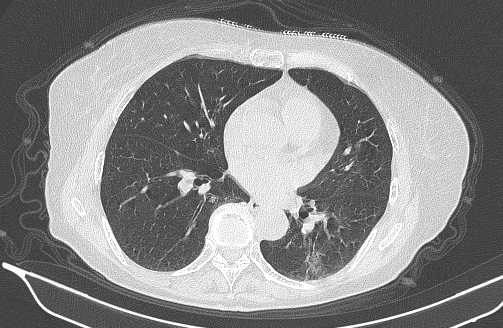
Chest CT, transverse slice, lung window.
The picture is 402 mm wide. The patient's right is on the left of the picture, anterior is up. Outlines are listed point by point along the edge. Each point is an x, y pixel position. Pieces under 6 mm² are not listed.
Description: There is a nodule in the left lung, surrounded by aerated lung, posteriorly, measuring about 19 x 15 mm on this slice. Its edge follows (315, 251) (319, 251) (320, 254) (318, 257) (320, 260) (322, 260) (324, 262) (323, 264) (327, 267) (323, 272) (321, 271) (319, 272) (312, 266) (307, 265) (308, 261) (312, 262) (314, 261).
IMPRESSION: Suspicious for primary lung cancer.